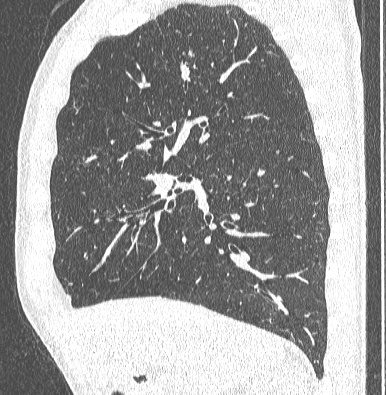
CT of the chest, sagittal reformatted image through the right lung, lung window (level -700, width 1500 HU).
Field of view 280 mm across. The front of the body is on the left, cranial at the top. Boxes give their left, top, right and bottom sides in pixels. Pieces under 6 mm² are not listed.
Two separate areas of tumor are outlined on this plane. The tumor lies within the upper right lung, with aerated lung around it. Part 1 measures about 13 x 8 mm. Part 2 measures about 5 x 5 mm. This plane passes near the tumor's edge. Part 1. Position: left=181, top=63, right=189, bottom=80. Part 2. Position: left=189, top=52, right=194, bottom=57.